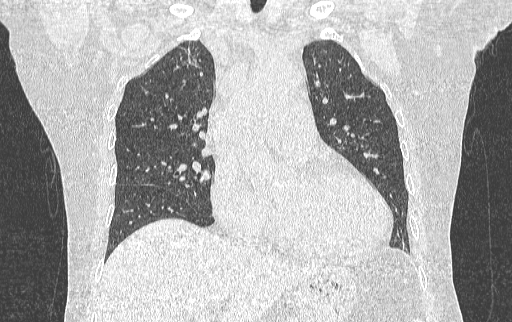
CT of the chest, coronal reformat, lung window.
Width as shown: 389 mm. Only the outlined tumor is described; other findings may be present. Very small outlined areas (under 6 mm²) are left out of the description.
FINDINGS: This plane shows a nodule within the upper right lung, with aerated lung around it, about 15 by 13 mm.
Conclusion: Concerning for primary lung cancer.